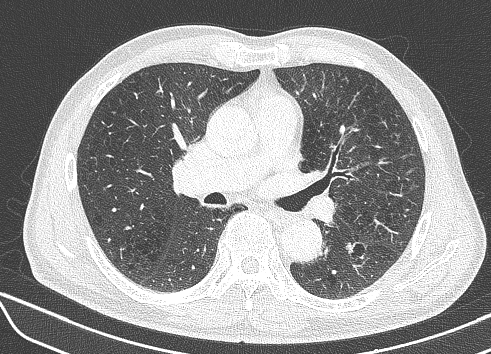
Thoracic CT, transverse slice through the mid lungs, lung window (level -600, width 1500 HU).
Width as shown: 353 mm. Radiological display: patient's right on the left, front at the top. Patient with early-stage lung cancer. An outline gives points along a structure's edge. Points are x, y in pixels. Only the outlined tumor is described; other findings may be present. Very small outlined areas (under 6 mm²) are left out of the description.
{"findings": "A nodule is seen in the mid left lung, surrounded by aerated lung, toward the back; it measures about 1.7 x 1.6 cm here.", "position": "Its edge follows 357,241 360,241 362,244 363,242 366,243 367,250 364,255 364,258 357,259 348,255 347,253 348,251 346,249 346,244.", "impression": "In keeping with the known early-stage lung cancer."}